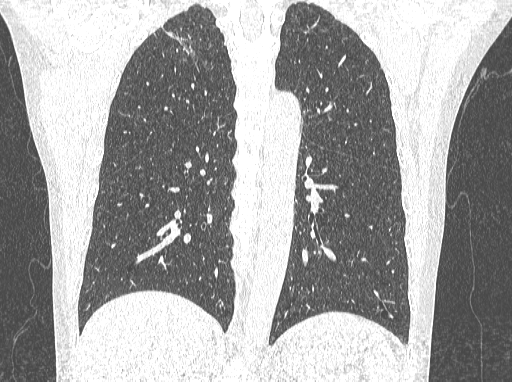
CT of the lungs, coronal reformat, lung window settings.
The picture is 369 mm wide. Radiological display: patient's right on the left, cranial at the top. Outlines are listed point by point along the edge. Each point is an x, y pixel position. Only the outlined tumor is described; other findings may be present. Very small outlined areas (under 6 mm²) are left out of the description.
Findings: A lesion is seen within the upper right lung, with aerated lung around it; it measures about 16 x 9 mm here. Only the margin of the tumor lies in this plane. Its edge follows 179,36 182,36 184,39 187,40 187,43 190,44 193,49 192,53 186,53 184,50 179,49 180,45 178,41.